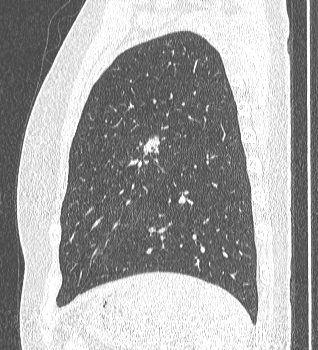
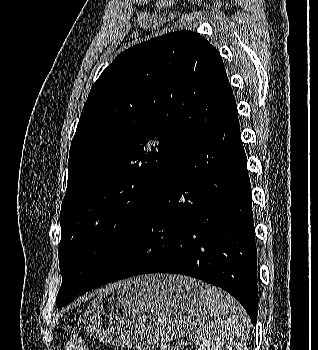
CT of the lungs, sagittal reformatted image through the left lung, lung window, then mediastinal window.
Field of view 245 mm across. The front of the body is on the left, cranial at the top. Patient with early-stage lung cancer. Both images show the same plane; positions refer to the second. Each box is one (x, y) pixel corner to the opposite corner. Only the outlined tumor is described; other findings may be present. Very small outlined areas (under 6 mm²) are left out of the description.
This plane shows a lesion within the mid left lung, with aerated lung around it, about 17 x 15 mm. Location on the image: (143, 136) to (159, 155). In keeping with the known early-stage lung cancer.